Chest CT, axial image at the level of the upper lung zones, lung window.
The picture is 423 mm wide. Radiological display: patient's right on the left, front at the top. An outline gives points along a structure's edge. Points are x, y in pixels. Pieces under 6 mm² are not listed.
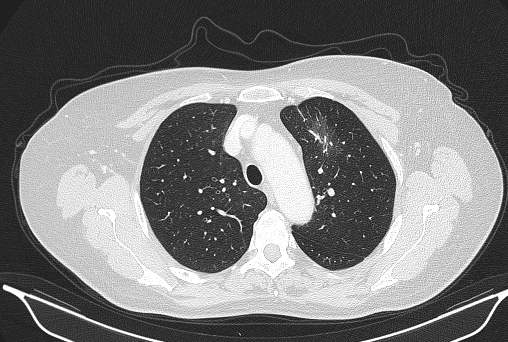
{"findings": "A mass is seen within the upper left lung, with aerated lung around it, toward the front; it measures about 38 by 25 mm here.", "position": "Its edge follows 319,117 324,120 328,127 330,126 334,129 335,132 333,135 343,144 343,149 341,151 334,150 331,156 326,156 321,153 321,142 312,137 308,132 309,129 307,127 307,122 309,120 315,120.", "impression": "Suspicious for primary lung cancer."}